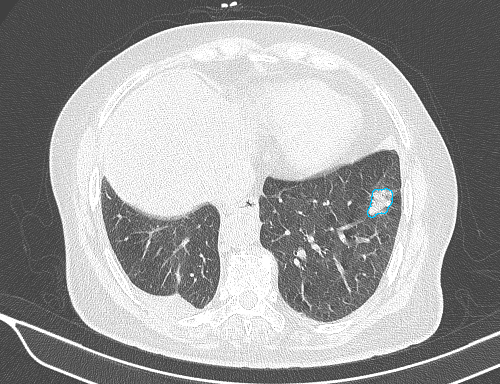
CT of the lungs, axial image, lung window.
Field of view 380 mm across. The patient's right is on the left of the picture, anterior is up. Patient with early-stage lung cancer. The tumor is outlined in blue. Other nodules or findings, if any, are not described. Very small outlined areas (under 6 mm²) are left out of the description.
A solid nodule is seen in the lower left lung, surrounded by aerated lung, anteriorly; it measures about 25 by 17 mm here. In keeping with the known early-stage lung cancer.